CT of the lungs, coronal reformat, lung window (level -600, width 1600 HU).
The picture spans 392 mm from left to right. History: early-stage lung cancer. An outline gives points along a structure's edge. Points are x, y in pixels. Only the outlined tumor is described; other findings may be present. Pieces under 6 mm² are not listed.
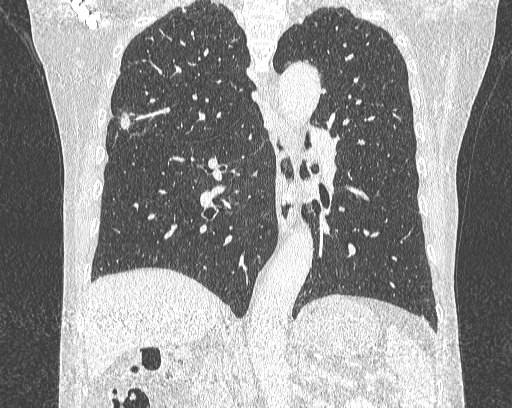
FINDINGS: A nodule is seen within the mid right lung, with aerated lung around it; it measures about 22 x 19 mm here. Outline: 121,108 127,108 128,110 134,111 133,116 136,122 141,124 138,130 135,130 132,132 129,131 123,132 122,130 119,130 118,120.
Conclusion: In keeping with the known early-stage lung cancer.